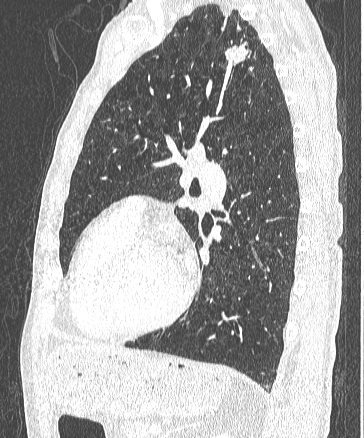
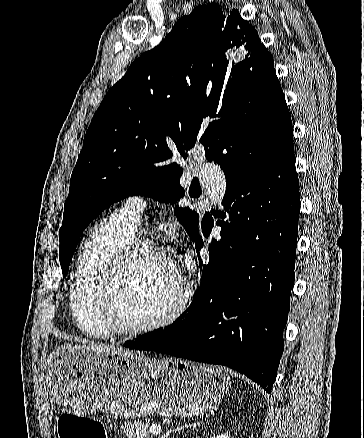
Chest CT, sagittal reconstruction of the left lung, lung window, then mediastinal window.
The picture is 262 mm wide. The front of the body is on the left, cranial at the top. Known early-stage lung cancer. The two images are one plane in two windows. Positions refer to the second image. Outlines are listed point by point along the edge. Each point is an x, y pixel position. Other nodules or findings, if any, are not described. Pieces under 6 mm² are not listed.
A solid nodule is seen in the upper left lung, surrounded by aerated lung, toward the back; it measures about 18 x 14 mm here. It has a median attenuation of about 70 HU. Outline: 237,42 242,42 245,45 245,48 247,50 247,56 241,62 236,62 234,59 227,60 225,57 225,51 229,47 232,47 234,49. This is the known early-stage lung cancer.